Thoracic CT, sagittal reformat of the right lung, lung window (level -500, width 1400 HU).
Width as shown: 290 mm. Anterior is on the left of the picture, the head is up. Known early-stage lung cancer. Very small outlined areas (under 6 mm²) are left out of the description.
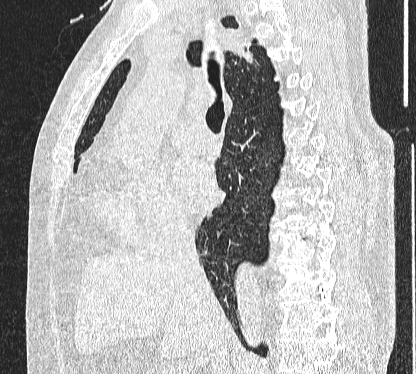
This plane shows a solid lesion in the upper right lung, about 28 by 23 mm. This is the known early-stage lung cancer.